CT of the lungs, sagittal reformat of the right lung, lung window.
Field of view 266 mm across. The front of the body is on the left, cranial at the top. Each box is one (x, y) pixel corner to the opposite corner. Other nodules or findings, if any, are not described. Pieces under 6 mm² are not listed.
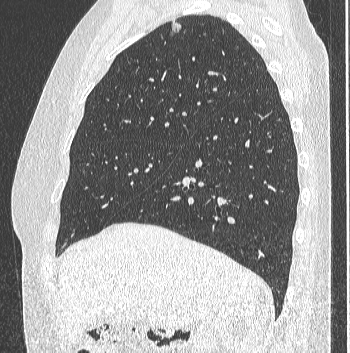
FINDINGS: A nodule is seen within the upper right lung, with aerated lung around it; it measures about 10 by 9 mm here. This plane passes near the tumor's edge. Its bounding box is (172, 22) to (180, 33).